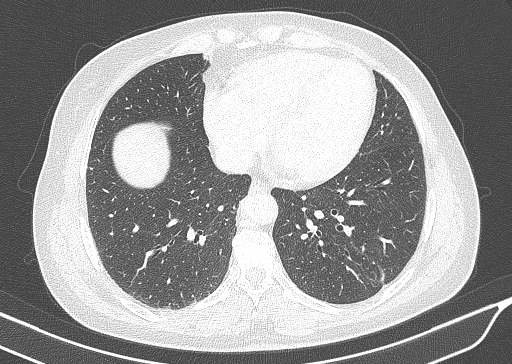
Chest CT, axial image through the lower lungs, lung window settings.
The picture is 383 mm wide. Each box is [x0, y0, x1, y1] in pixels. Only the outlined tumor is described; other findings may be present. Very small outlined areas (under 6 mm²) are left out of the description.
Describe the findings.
Lesion within the lower left lung, with aerated lung around it, toward the back, about 14 by 10 mm in this plane. This slice lies near the upper end of the tumor.
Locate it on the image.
It lies within [348, 259, 362, 274].